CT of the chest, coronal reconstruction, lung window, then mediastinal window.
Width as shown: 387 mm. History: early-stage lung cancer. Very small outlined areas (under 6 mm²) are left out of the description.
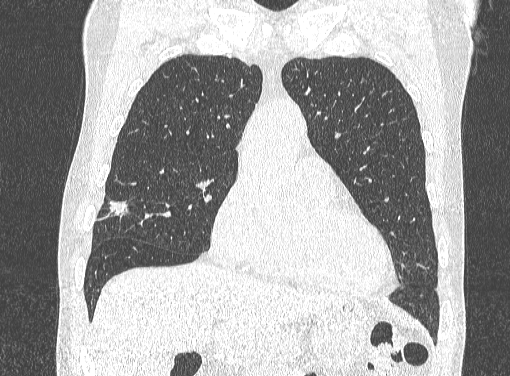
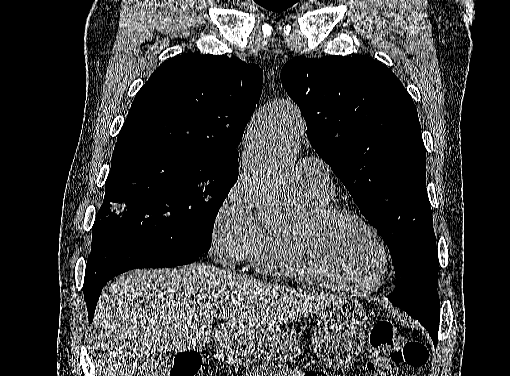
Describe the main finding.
A solid nodule is seen in the right lung, surrounded by aerated lung; it measures about 18 by 16 mm here. In keeping with the known early-stage lung cancer.